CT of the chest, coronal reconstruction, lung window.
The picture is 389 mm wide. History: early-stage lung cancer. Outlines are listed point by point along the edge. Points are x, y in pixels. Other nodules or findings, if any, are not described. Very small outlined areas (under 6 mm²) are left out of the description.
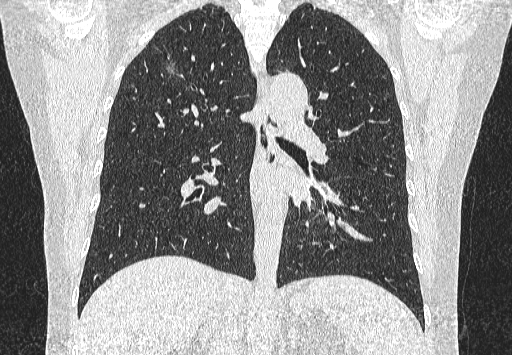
A nodule is seen within the upper right lung, with aerated lung around it; it measures about 13 by 7 mm here. This plane passes near the tumor's edge. Its edge follows (168, 62) (171, 62) (172, 66) (175, 68) (173, 77) (172, 74) (168, 73) (168, 70) (166, 67).